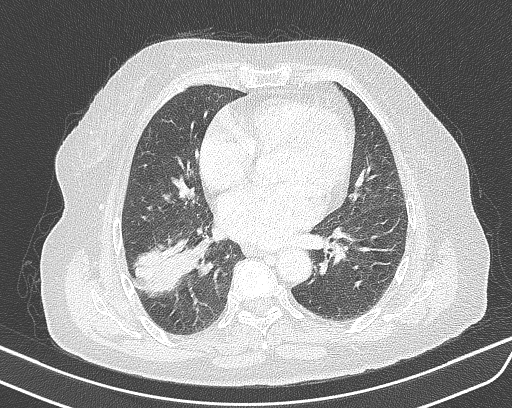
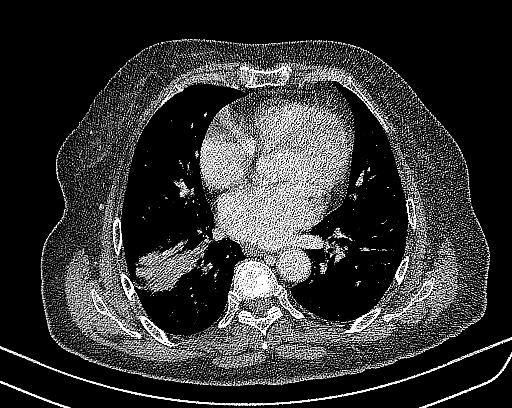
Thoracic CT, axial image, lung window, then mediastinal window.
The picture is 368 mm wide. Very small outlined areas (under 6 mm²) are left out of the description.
This slice shows a solid mass in the mid right lung, toward the back, about 38 x 35 mm. It has a median CT number of about 50 HU. Suspicious for primary lung cancer.